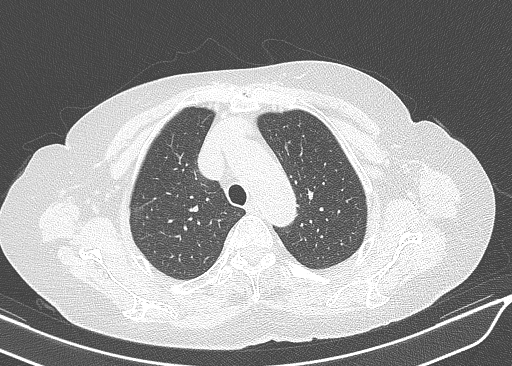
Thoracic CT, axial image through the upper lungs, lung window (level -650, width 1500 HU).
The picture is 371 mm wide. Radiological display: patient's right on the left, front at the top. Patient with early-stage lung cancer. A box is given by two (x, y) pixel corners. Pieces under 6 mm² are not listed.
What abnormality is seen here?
There is a ground-glass nodule within the upper right lung, measuring about 14 x 9 mm on this slice. In keeping with the known early-stage lung cancer.
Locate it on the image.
Its bounding box is (132, 205)-(144, 222).